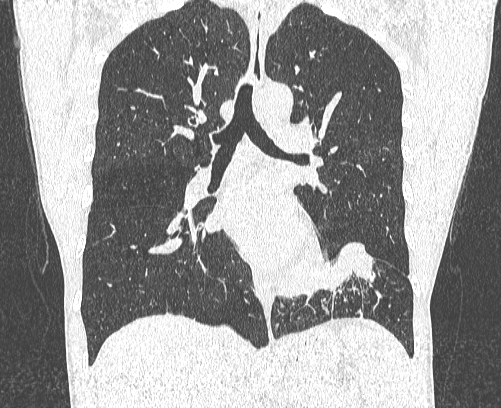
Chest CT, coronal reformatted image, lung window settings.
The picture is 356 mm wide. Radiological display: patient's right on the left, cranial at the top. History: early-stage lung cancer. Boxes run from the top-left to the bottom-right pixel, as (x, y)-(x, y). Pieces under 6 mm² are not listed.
- Findings: There is a solid mass in the lower left lung, measuring about 3.4 x 2.9 cm on this plane.
- Position: It lies within (331, 238)-(371, 280).
- Impression: This is the known early-stage lung cancer.